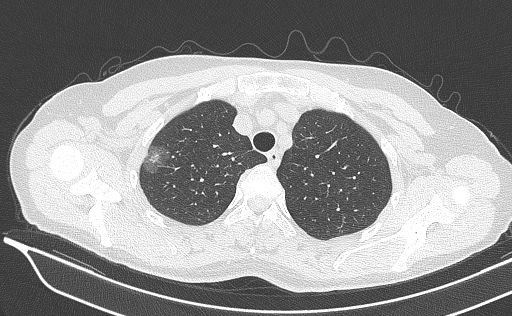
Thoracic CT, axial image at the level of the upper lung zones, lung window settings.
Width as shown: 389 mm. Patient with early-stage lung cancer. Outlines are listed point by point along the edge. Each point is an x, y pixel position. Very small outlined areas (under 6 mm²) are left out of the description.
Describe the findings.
This slice shows a nodule within the upper right lung, about 24 by 20 mm. This is the known early-stage lung cancer.
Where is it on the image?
Its outline runs through 152,145 156,147 165,146 171,153 163,171 155,174 150,173 144,164 145,160 144,158 146,156 145,153.